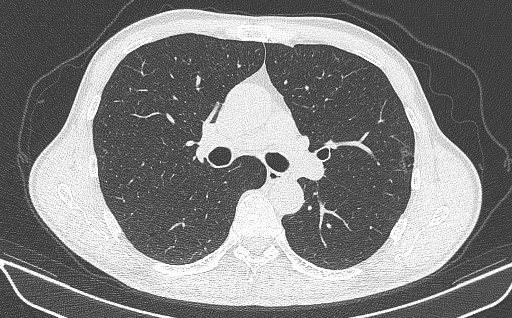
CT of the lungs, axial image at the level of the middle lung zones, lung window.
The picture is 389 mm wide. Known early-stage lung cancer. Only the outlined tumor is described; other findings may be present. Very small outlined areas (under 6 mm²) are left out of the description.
Pure ground-glass nodule within the mid left lung, about 21 x 10 mm in this plane. In keeping with the known early-stage lung cancer.